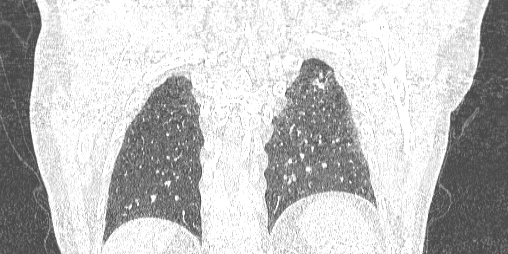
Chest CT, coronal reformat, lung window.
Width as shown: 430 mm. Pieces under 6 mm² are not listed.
This plane shows a nodule within the left lung, with aerated lung around it, about 1.8 x 1.3 cm. Primary lung cancer should be considered.